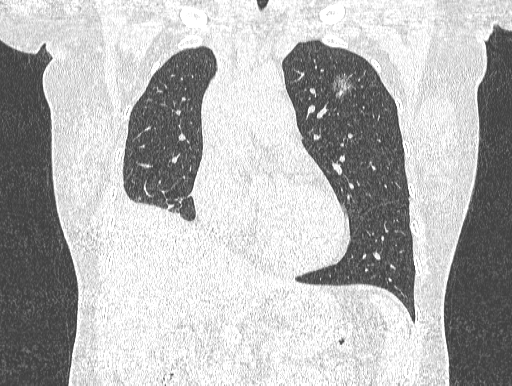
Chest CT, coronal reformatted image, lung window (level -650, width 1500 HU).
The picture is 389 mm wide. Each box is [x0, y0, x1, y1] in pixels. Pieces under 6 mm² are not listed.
Findings: There is a nodule within the upper left lung, with aerated lung around it, measuring about 23 by 18 mm on this plane. Position: [333, 72, 354, 100].
Impression: Concerning for primary lung cancer.